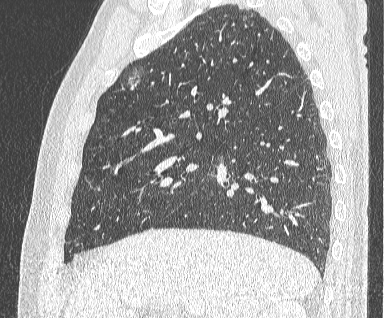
CT of the lungs, sagittal reformat of the right lung, lung window.
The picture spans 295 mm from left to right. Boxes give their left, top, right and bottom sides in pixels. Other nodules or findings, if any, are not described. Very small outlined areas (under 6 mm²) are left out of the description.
On this image: Nodule within the upper right lung, with aerated lung around it, anteriorly, about 2.0 x 1.4 cm in this plane. Position: left=128, top=66, right=148, bottom=86.
Summary: Concerning for primary lung cancer.